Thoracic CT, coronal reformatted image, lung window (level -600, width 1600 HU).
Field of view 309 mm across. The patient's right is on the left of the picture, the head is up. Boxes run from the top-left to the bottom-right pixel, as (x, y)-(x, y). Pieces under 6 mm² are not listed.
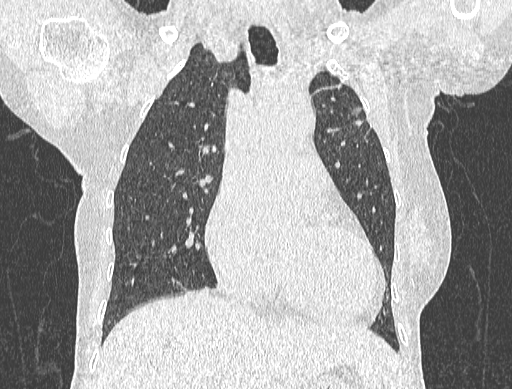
Findings: Two separate areas of tumor are outlined on this plane. The tumor lies within the left lung, with aerated lung around it. Part 1 measures about 6 by 6 mm. Part 2 measures about 6 x 4 mm. This plane passes near the tumor's edge. Part 1. Its bounding box is (352, 119)-(361, 127). Part 2. Its bounding box is (353, 106)-(359, 113).